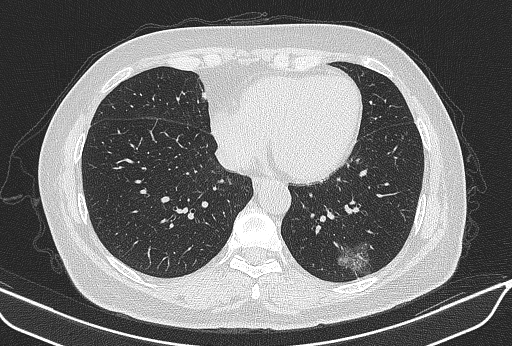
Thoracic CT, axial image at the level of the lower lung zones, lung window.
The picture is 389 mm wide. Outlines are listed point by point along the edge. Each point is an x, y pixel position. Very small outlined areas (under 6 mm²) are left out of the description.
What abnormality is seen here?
A nodule is seen within the lower left lung, with aerated lung around it, toward the back; it measures about 29 x 22 mm here. Primary lung cancer should be considered.
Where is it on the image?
Its edge follows (357, 244) (365, 245) (367, 244) (371, 248) (367, 266) (361, 270) (352, 270) (348, 267) (344, 268) (340, 266) (337, 262) (337, 258) (339, 256) (338, 252) (342, 248) (352, 248).